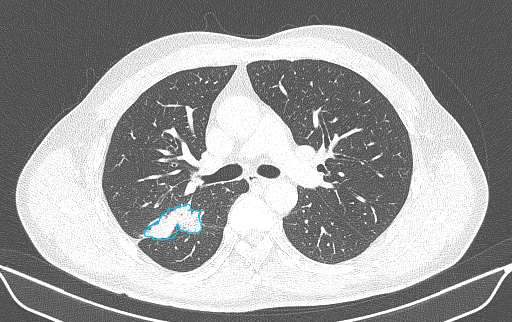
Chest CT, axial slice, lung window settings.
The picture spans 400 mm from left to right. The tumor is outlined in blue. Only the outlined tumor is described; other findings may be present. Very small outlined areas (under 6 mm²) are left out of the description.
{"findings": "There is a solid mass in the mid right lung, surrounded by aerated lung, posteriorly, measuring about 4.6 x 2.5 cm on this slice.", "impression": "Suspicious for primary lung cancer."}